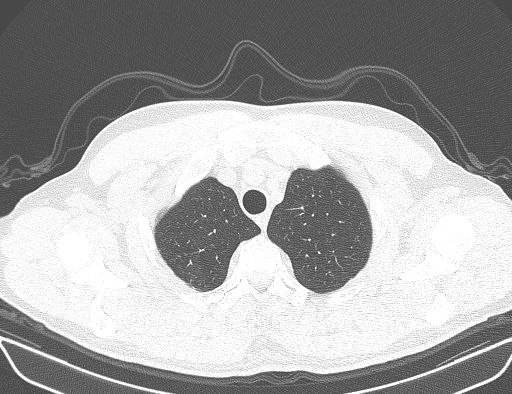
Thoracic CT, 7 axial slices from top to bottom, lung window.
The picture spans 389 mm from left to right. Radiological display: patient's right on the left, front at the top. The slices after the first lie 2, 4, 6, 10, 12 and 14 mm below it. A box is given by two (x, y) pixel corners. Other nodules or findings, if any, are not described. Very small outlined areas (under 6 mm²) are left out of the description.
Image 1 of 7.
There is a nodule in the upper right lung, surrounded by aerated lung, toward the back, measuring about 9 by 6 mm on this slice. The tumor is larger on the slices below. It lies within (192, 274)-(202, 282).
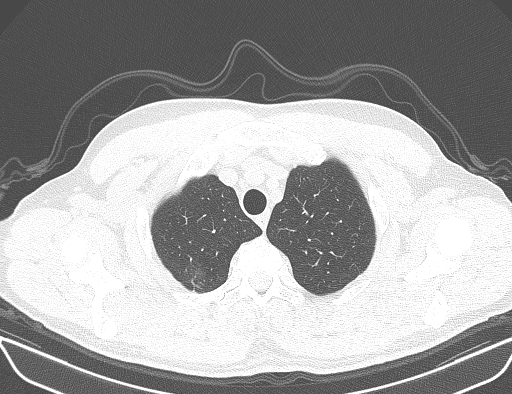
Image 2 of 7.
The nodule measures about 16 by 15 mm here.
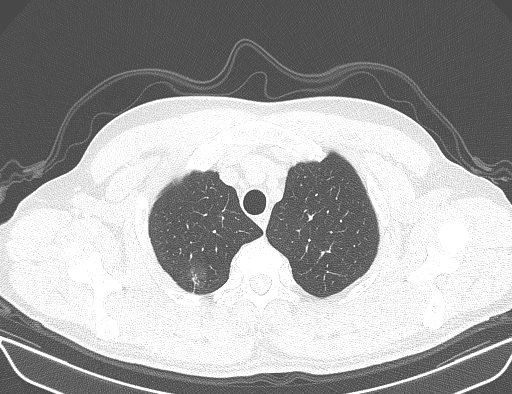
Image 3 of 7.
At this level it is about 20 x 18 mm.
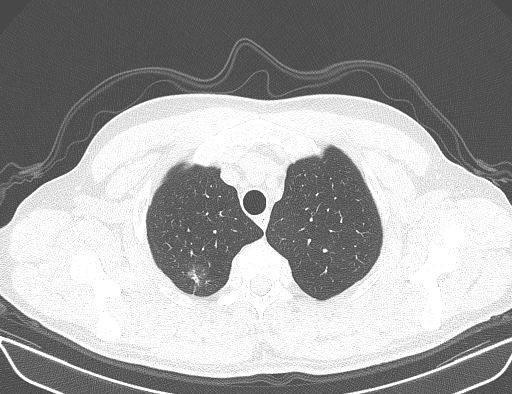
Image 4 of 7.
At this level it is about 2.1 x 1.8 cm.
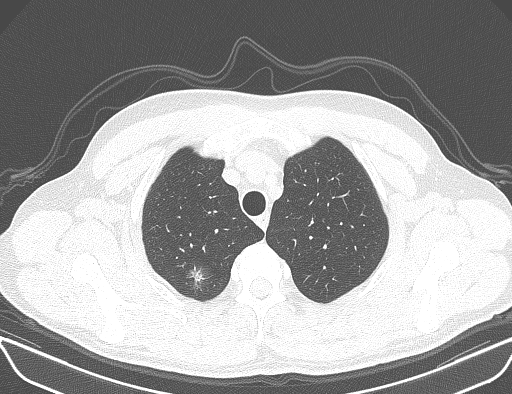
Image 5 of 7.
At this level it is about 21 x 17 mm.
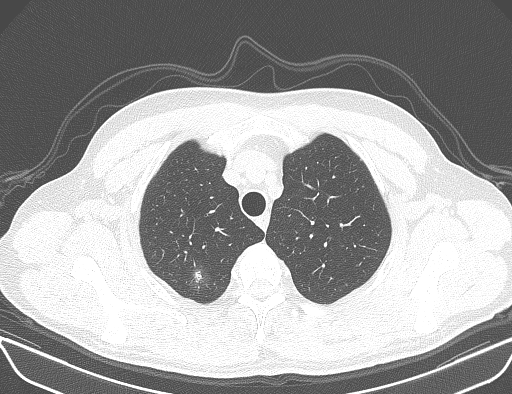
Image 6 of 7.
At this level it is about 19 x 18 mm.
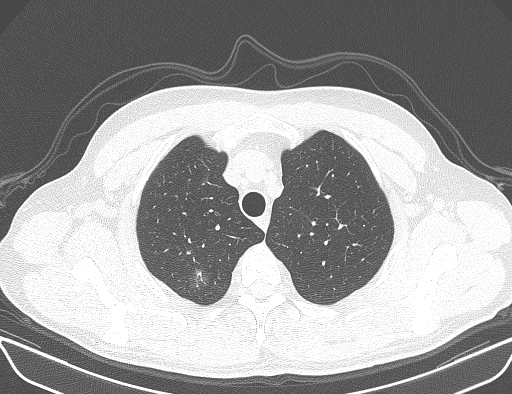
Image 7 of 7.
The nodule measures about 18 by 17 mm here.
IMPRESSION: Nodule measuring 21 x 18 mm on its widest slice and 19 mm from top to bottom, volume about 3.3 mL. Primary lung cancer should be considered.